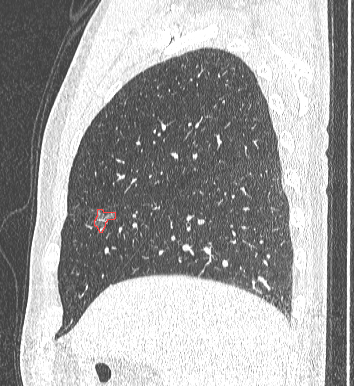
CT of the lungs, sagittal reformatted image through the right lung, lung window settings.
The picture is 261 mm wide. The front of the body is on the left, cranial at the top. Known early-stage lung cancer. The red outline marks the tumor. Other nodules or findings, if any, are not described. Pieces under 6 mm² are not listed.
This plane shows a lesion within the lower right lung, with aerated lung around it, toward the front, about 1.8 x 1.3 cm. This plane passes near the tumor's edge.